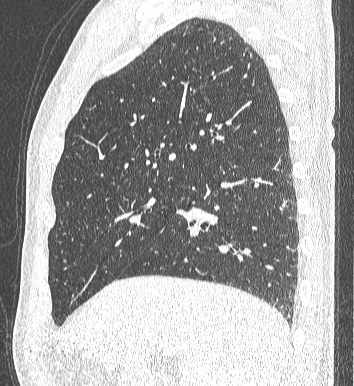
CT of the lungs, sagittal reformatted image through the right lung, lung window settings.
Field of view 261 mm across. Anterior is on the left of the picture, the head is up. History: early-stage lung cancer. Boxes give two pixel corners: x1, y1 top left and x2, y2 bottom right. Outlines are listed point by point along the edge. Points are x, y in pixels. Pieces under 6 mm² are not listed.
On this image: The outlined tumor is cut in two separate parts on this plane. The tumor lies within the lower right lung, with aerated lung around it. Part 1 measures about 1.5 x 1.0 cm. Part 2 measures about 6 x 2 mm. This plane passes near the tumor's edge. Part 1. It lies within x1=120 y1=213 x2=139 y2=225. Part 2. Its outline runs through 117,205 117,208 119,209 117,212.